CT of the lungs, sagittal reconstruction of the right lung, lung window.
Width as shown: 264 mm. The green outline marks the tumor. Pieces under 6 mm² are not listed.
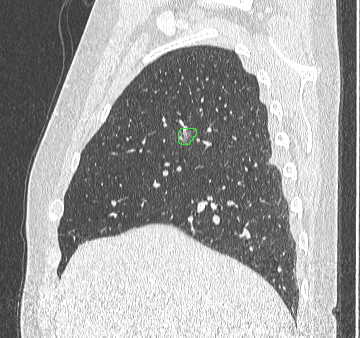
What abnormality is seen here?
This plane shows a nodule within the mid right lung, with aerated lung around it, about 15 x 12 mm. Concerning for primary lung cancer.